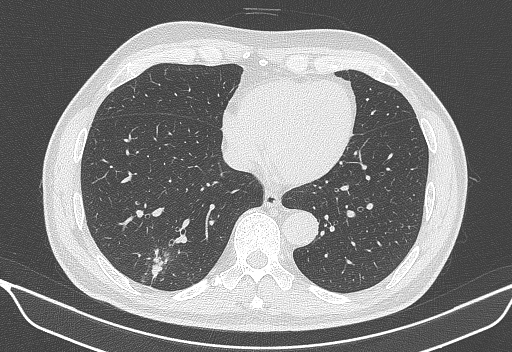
CT of the lungs, 5 axial slices from top to bottom, lung window (level -600, width 1600 HU).
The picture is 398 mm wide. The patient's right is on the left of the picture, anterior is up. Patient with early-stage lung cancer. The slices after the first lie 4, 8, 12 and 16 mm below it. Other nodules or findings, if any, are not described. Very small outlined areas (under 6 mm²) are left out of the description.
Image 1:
There is a nodule within the lower right lung, with aerated lung around it, toward the back, measuring about 2.1 x 1.4 cm on this slice.
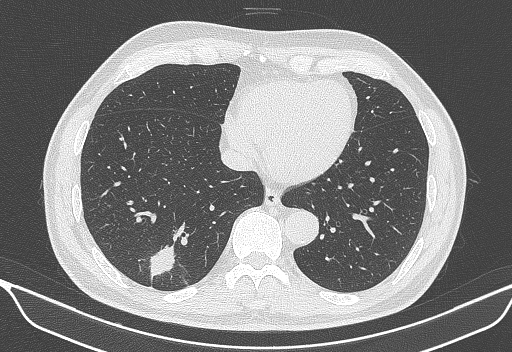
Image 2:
The solid nodule measures about 26 by 19 mm here.
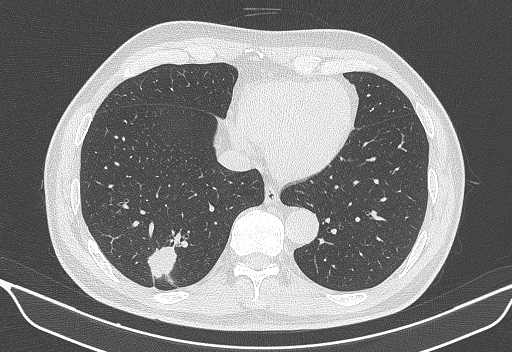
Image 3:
At this level it is about 27 x 21 mm.
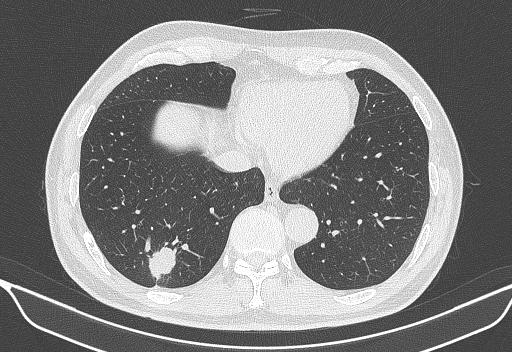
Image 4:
At this level it is about 28 x 20 mm.
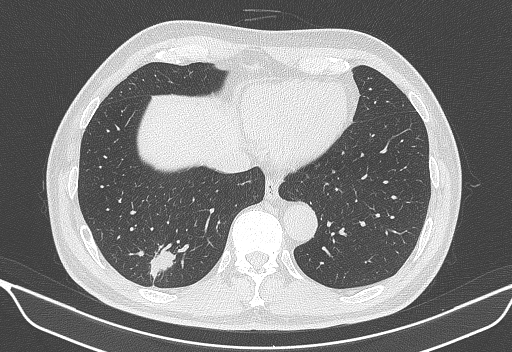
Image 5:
At this level it is about 2.5 x 1.7 cm.
Summary: Solid nodule measuring 27 by 21 mm on its widest slice and 25 mm from top to bottom, volume about 6.6 mL. This is the known early-stage lung cancer.